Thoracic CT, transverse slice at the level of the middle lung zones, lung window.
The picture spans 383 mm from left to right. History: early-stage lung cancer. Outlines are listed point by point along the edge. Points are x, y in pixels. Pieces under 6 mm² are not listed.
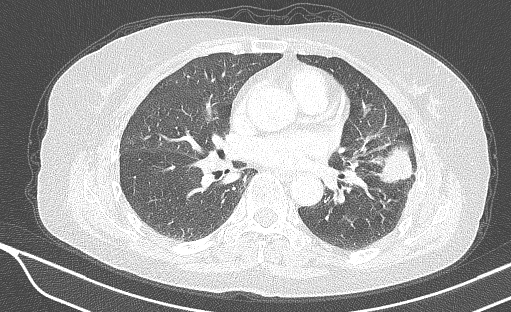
This slice shows a solid mass in the mid left lung, about 31 by 26 mm. Its edge follows 395,147 402,149 406,148 409,150 406,152 408,154 408,160 413,164 412,175 408,179 402,179 399,181 384,181 384,176 379,175 384,174 379,173 384,172 384,157 385,167 387,162 387,156 385,155. In keeping with the known early-stage lung cancer.